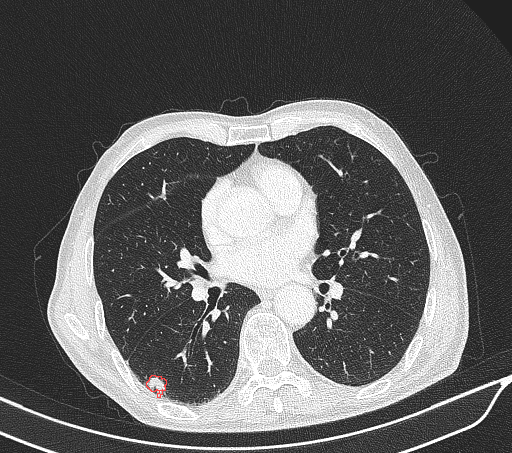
Thoracic CT, axial image, lung window.
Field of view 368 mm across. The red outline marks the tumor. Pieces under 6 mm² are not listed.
The outlined tumor is cut in two separate parts on this slice. The tumor lies within the mid right lung, toward the back. Part 1 measures about 14 x 12 mm. Part 2 measures about 5 by 2 mm. Suspicious for primary lung cancer.